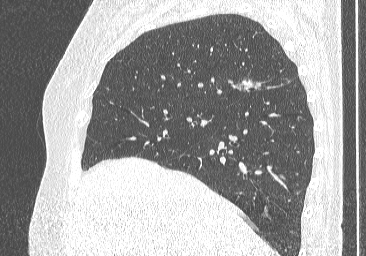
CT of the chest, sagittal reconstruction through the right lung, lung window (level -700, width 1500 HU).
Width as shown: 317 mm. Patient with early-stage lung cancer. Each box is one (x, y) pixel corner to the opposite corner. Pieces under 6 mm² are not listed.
Nodule in the right lung, surrounded by aerated lung, posteriorly, about 21 by 18 mm in this plane. Position: (235, 77) to (258, 95). This is the known early-stage lung cancer.